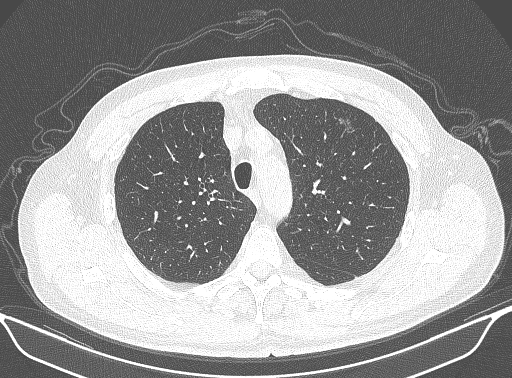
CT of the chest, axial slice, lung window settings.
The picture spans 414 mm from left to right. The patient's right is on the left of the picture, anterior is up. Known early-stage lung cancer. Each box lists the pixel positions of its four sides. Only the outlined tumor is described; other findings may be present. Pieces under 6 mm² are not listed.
FINDINGS: The outlined tumor is cut in two separate parts on this slice. The tumor lies within the upper left lung, with aerated lung around it, anteriorly. Part 1 measures about 11 x 6 mm. Part 2 measures about 4 by 4 mm. Part 1. Position: left=344, top=119, right=351, bottom=132. Part 2. Position: left=340, top=119, right=343, bottom=123.
IMPRESSION: In keeping with the known early-stage lung cancer.